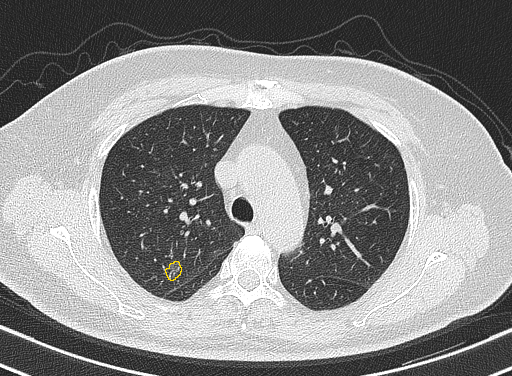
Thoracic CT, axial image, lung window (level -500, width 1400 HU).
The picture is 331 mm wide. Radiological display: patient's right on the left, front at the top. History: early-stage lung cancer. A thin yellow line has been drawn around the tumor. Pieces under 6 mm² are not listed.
Description: There is a nodule within the right lung, with aerated lung around it, posteriorly, measuring about 12 by 9 mm on this slice. This slice lies near the lower end of the tumor.